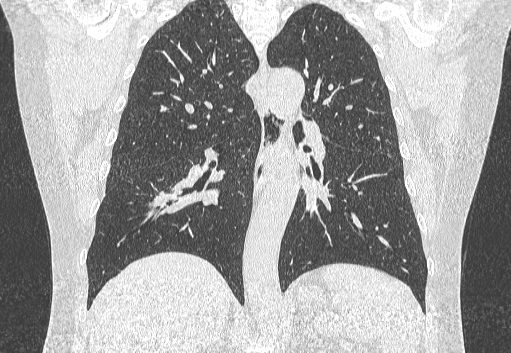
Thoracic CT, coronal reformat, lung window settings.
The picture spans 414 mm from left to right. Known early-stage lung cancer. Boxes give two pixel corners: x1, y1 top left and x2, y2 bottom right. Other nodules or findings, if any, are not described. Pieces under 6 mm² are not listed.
Nodule within the right lung, about 26 x 17 mm in this plane. It lies within x1=149 y1=190 x2=175 y2=211. In keeping with the known early-stage lung cancer.